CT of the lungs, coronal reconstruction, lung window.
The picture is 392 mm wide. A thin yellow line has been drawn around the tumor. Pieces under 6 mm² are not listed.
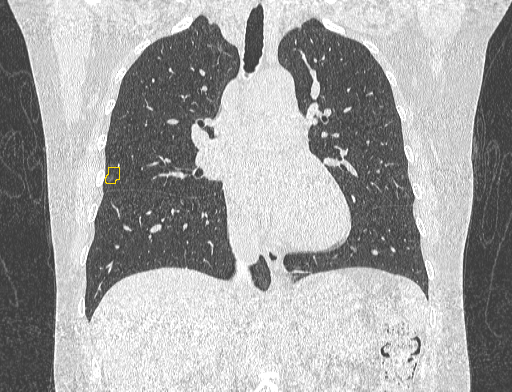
Findings: There is a nodule within the mid right lung, measuring about 14 x 11 mm on this plane.
Conclusion: Suspicious for primary lung cancer.